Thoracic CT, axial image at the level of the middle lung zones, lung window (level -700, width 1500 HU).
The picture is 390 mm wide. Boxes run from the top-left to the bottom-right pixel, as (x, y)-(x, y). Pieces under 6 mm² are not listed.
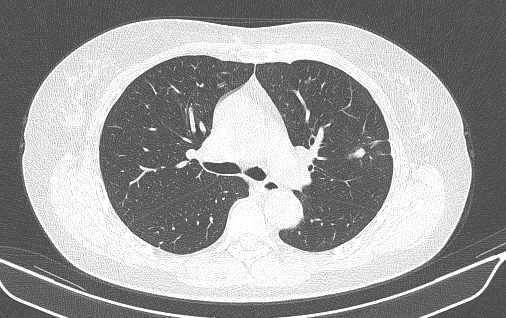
{"findings": "Three separate areas of tumor are outlined on this slice. The tumor lies within the mid left lung, with aerated lung around it. Part 1 measures about 17 x 11 mm. Part 2 measures about 8 x 6 mm. Part 3 measures about 5 x 5 mm. The tumor is larger on the slices below.", "position": "Part 1. Its bounding box is (350, 147)-(370, 159). Part 2. It lies within (371, 137)-(378, 146). Part 3. Its bounding box is (373, 148)-(378, 153)."}